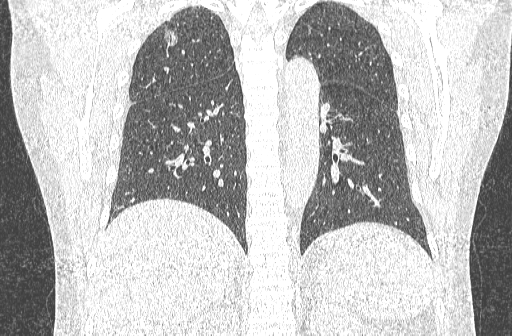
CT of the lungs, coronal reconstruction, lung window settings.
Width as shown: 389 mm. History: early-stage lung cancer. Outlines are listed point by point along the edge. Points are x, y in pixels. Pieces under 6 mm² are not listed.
- Findings: There is a nodule within the upper right lung, with aerated lung around it, measuring about 15 x 12 mm on this plane.
- Position: (166, 29) (174, 29) (178, 38) (178, 44) (173, 46) (168, 46) (167, 42) (164, 40) (164, 34).
- Impression: This is the known early-stage lung cancer.